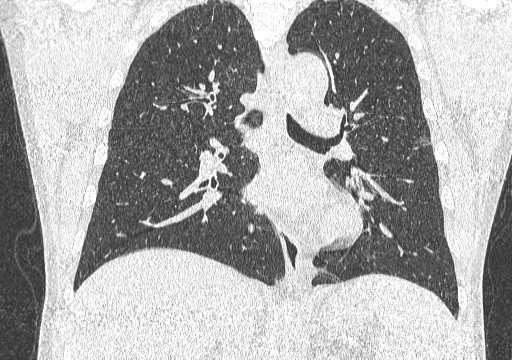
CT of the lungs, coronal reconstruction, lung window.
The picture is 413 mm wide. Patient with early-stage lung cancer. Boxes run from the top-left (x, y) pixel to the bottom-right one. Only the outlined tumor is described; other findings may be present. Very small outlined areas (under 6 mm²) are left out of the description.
This plane shows a nodule within the mid left lung, about 12 by 9 mm. Location on the image: (420, 135) to (429, 148). In keeping with the known early-stage lung cancer.